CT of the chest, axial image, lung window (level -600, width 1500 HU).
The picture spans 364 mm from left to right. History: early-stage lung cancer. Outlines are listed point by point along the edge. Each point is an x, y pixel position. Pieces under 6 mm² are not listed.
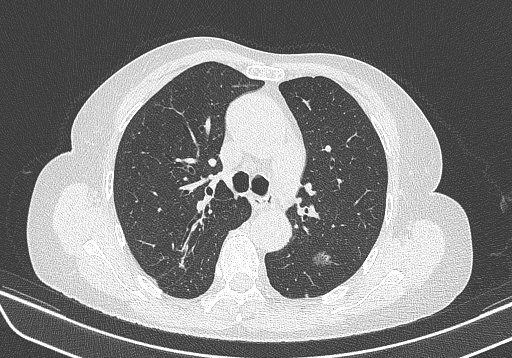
Nodule in the left lung, surrounded by aerated lung, toward the back, about 15 x 13 mm in this plane. Its edge follows 321,250 324,250 330,258 330,263 323,267 311,260 311,257 313,257. In keeping with the known early-stage lung cancer.